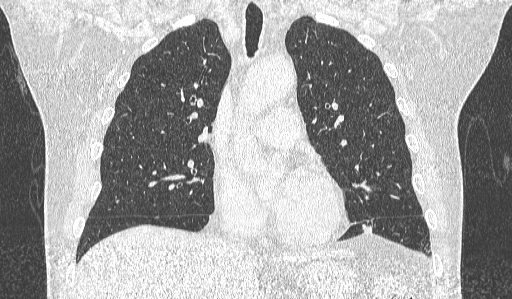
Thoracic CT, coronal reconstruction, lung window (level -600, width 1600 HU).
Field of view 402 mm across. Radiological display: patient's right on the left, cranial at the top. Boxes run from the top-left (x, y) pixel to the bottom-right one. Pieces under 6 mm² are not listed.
Findings: A nodule is seen in the lower left lung; it measures about 9 x 8 mm here. Only the margin of the tumor lies in this plane. Location on the image: (363, 224) to (371, 233).